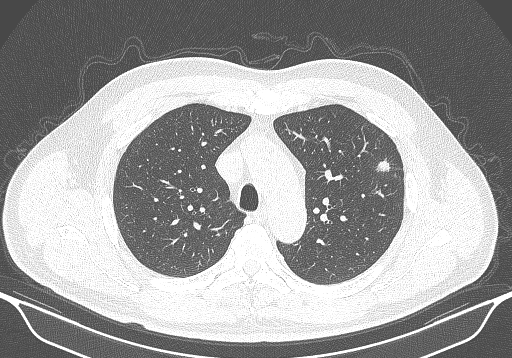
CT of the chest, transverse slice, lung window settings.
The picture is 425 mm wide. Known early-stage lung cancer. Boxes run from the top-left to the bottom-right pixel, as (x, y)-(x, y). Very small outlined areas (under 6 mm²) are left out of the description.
A solid nodule is seen in the upper left lung, surrounded by aerated lung; it measures about 13 x 11 mm here. It lies within (376, 161)-(390, 172). This is the known early-stage lung cancer.